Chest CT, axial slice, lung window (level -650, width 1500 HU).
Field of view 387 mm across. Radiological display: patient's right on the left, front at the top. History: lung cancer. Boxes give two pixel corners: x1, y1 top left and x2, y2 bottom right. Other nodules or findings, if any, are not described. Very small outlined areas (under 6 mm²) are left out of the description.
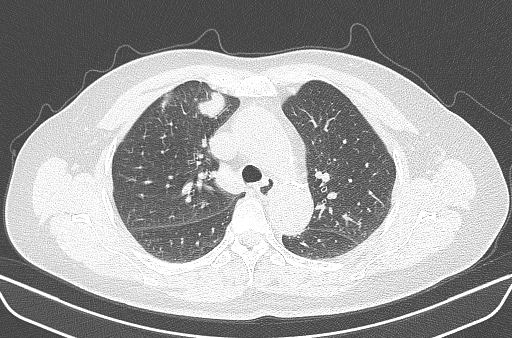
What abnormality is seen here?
A lesion is seen in the right lung, anteriorly; it measures about 2.2 x 2.0 cm here. The tumor is larger on the slices below.
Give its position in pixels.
Location on the image: x1=198 y1=93 x2=224 y2=118.